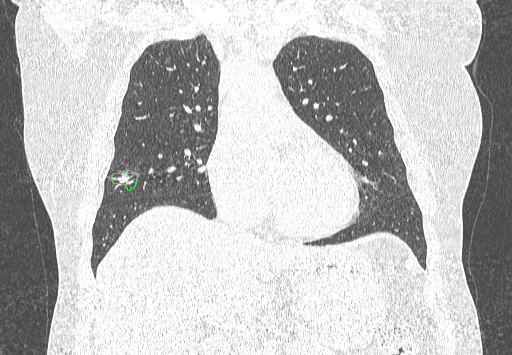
CT of the chest, coronal reconstruction, lung window.
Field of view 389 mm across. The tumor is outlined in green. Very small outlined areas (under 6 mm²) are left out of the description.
Findings: A nodule is seen within the right lung, with aerated lung around it; it measures about 19 by 15 mm here.
Conclusion: Concerning for primary lung cancer.